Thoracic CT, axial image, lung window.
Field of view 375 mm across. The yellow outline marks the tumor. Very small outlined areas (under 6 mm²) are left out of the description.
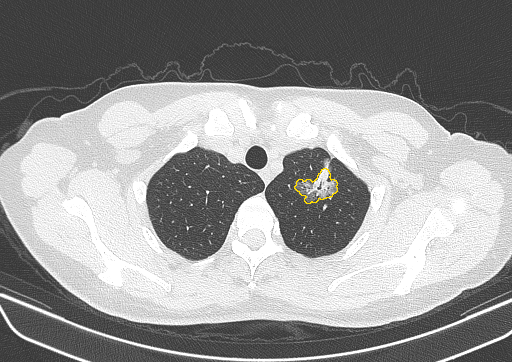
{"findings": "A mass is seen within the upper left lung; it measures about 3.1 x 2.4 cm here.", "impression": "Primary lung cancer should be considered."}